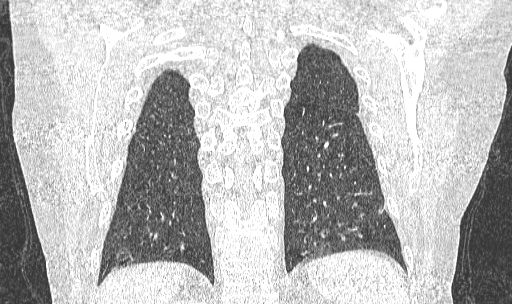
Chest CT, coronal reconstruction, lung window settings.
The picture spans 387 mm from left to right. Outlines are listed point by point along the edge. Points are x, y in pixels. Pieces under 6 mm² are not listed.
Findings: There is a nodule within the lower left lung, measuring about 12 by 7 mm on this plane. Its edge follows 373,208 376,209 385,208 386,212 381,216 378,211 372,211.
Conclusion: Suspicious for primary lung cancer.